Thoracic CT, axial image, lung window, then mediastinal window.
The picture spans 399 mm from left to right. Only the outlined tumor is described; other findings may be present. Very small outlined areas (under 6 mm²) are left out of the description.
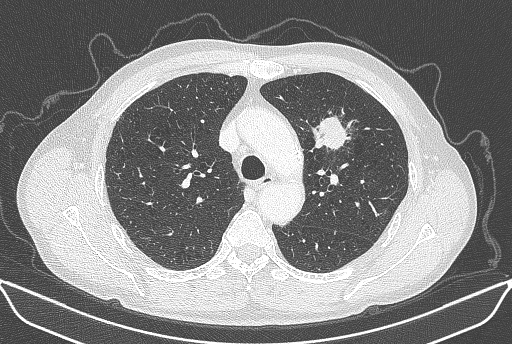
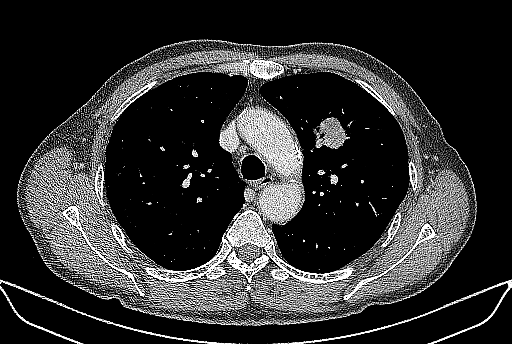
FINDINGS: This slice shows a solid nodule in the left lung, surrounded by aerated lung, toward the front, about 26 x 22 mm. It has a median density of about 55 HU.
IMPRESSION: Primary lung cancer should be considered.